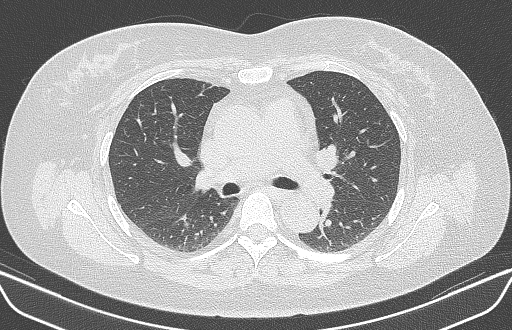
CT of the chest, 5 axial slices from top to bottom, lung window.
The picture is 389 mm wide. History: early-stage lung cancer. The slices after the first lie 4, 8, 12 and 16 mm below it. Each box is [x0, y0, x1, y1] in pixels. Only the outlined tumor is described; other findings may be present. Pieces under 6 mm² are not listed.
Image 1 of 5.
A nodule is seen within the mid right lung, with aerated lung around it, toward the back; it measures about 9 x 7 mm here. This slice lies near the upper end of the tumor. It lies within [181, 219, 189, 229].
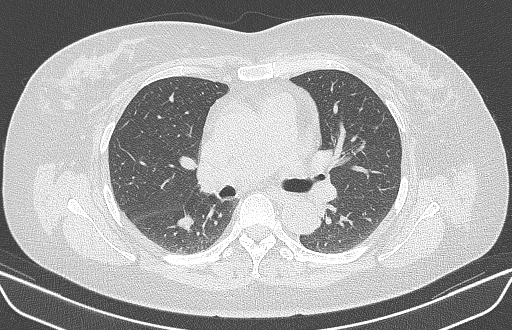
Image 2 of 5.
It measures about 14 by 12 mm on this slice. Location on the image: [176, 215, 193, 231].
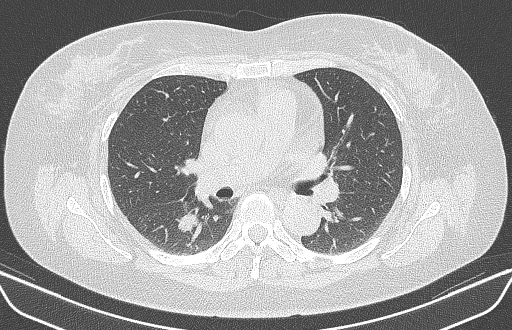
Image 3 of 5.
The solid nodule measures about 19 x 13 mm here.
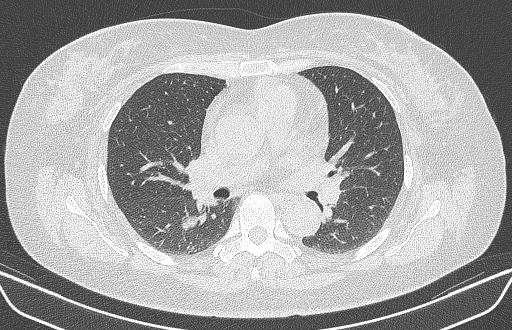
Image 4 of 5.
The solid nodule measures about 16 by 12 mm here.
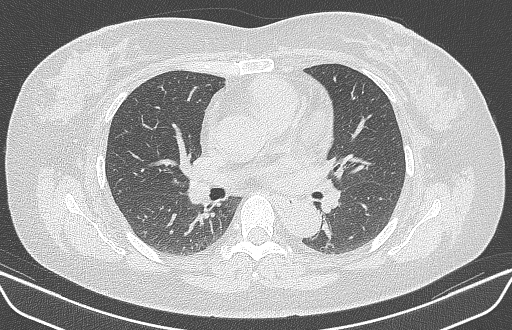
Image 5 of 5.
This slice shows a nodule within the mid right lung, toward the back, about 12 x 7 mm. Its bounding box is [185, 217, 199, 227].
Impression: Solid nodule measuring 19 by 13 mm on its widest slice and 20 mm from top to bottom, volume about 2 mL. In keeping with the known early-stage lung cancer.